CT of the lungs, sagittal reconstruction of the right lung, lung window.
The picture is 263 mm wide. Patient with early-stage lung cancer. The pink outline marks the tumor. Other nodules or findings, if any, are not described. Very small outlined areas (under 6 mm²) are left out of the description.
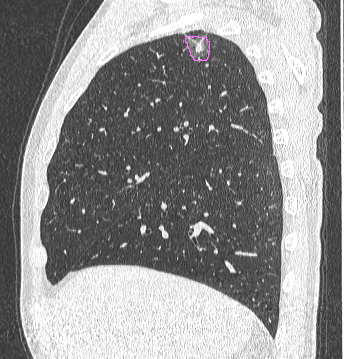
Findings: Nodule within the upper right lung, with aerated lung around it, about 2.2 x 1.7 cm in this plane.
IMPRESSION: This is the known early-stage lung cancer.